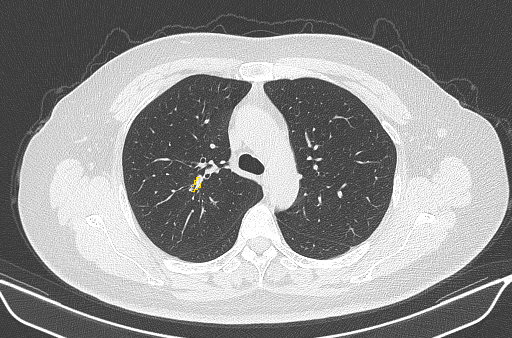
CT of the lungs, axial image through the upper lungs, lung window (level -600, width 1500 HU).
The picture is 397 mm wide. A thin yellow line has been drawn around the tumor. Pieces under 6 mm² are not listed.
On this image: A nodule is seen within the upper right lung, with aerated lung around it; it measures about 11 by 5 mm here. The tumor is larger on the slices above.